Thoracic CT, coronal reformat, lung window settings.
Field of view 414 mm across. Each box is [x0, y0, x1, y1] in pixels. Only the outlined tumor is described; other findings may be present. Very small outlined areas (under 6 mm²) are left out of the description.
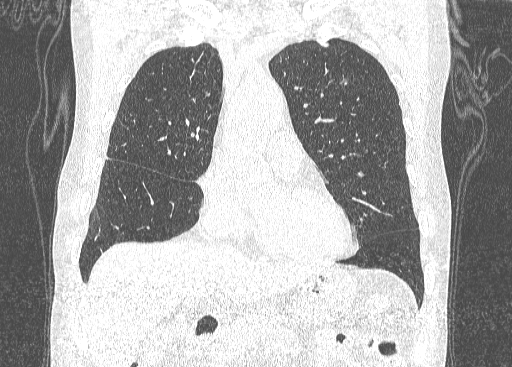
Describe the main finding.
A nodule is seen within the upper left lung, with aerated lung around it; it measures about 10 x 8 mm here. Primary lung cancer should be considered.
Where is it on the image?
Location on the image: [340, 77, 349, 87].